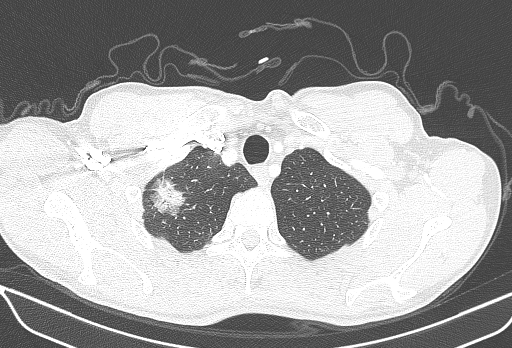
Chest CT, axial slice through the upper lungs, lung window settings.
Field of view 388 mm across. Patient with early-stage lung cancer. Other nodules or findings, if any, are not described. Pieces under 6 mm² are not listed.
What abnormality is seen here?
There is a mass in the upper right lung, surrounded by aerated lung, measuring about 33 by 26 mm on this slice. In keeping with the known early-stage lung cancer.